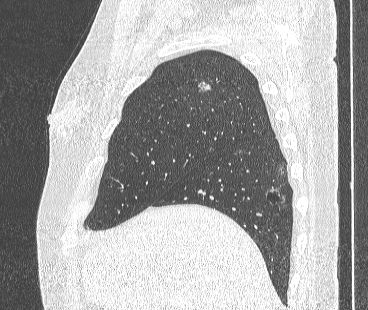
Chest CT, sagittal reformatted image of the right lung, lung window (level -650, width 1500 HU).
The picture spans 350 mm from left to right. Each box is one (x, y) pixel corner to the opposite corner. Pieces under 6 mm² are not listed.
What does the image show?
A nodule is seen within the right lung, with aerated lung around it; it measures about 1.5 x 1.5 cm here. Concerning for primary lung cancer.
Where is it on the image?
Location on the image: (197, 80) to (211, 95).